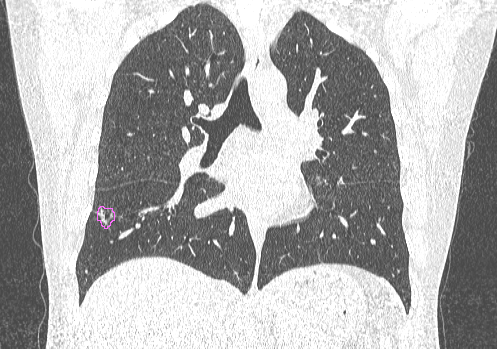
Thoracic CT, coronal reformatted image, lung window (level -700, width 1500 HU).
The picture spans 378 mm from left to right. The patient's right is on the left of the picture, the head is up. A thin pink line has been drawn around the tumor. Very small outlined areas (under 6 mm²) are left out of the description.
On this image: There is a nodule within the lower right lung, with aerated lung around it, measuring about 1.6 x 1.3 cm on this plane.
Impression: Primary lung cancer should be considered.